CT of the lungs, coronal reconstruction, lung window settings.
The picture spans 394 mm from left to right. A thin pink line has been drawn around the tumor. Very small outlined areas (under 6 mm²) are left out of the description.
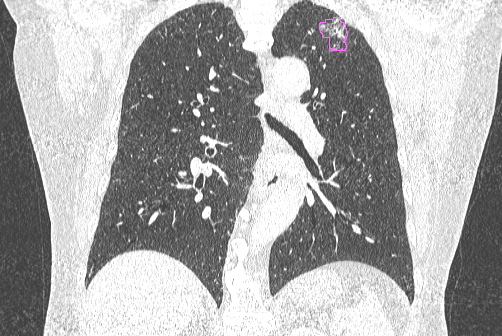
FINDINGS: This plane shows a lesion in the upper left lung, surrounded by aerated lung, about 28 x 21 mm.
Summary: Suspicious for primary lung cancer.